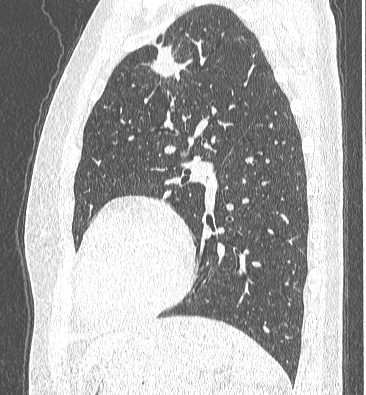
Chest CT, sagittal reformatted image through the left lung, lung window settings.
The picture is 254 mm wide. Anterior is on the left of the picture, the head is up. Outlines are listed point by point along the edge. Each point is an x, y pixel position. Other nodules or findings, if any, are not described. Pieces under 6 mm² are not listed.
Findings: A solid nodule is seen in the upper left lung, surrounded by aerated lung; it measures about 3.0 x 2.5 cm here. Its outline runs through 159,46 170,48 171,54 175,56 177,61 187,62 180,75 179,84 177,79 172,77 167,80 163,78 157,80 160,75 153,70 153,62 156,60.
Summary: Suspicious for primary lung cancer.